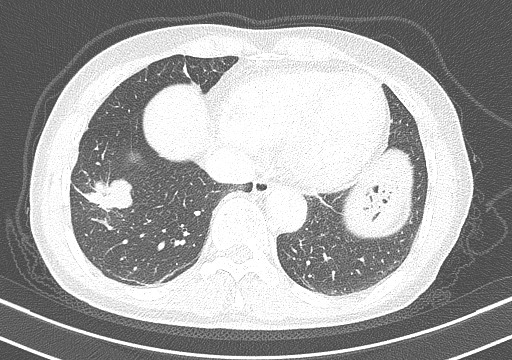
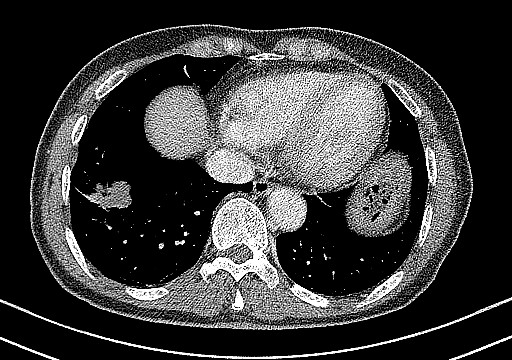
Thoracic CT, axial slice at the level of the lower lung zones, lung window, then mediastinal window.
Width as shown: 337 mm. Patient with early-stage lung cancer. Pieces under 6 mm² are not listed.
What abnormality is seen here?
A solid mass is seen in the lower right lung, surrounded by aerated lung; it measures about 3.4 x 2.5 cm here. This is the known early-stage lung cancer.
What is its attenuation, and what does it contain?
It has a median density of about 30 HU.